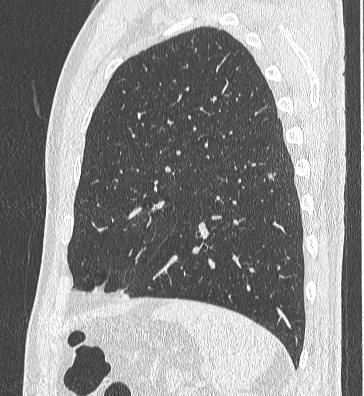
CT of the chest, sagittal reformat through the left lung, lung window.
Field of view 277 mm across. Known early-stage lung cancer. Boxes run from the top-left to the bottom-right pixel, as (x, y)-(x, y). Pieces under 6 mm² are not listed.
Findings: Nodule within the mid left lung, with aerated lung around it, posteriorly, about 6 x 4 mm in this plane. This plane passes near the tumor's edge. Position: (269, 172)-(272, 178).